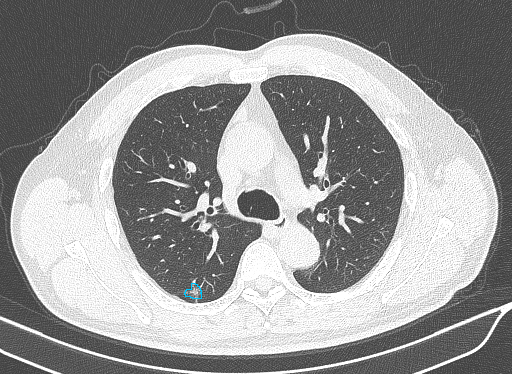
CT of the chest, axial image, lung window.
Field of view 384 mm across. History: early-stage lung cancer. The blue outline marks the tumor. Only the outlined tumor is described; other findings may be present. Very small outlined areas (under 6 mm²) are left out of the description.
{"findings": "This slice shows a nodule in the right lung, surrounded by aerated lung, toward the back, about 1.2 x 1.0 cm.", "impression": "This is the known early-stage lung cancer."}